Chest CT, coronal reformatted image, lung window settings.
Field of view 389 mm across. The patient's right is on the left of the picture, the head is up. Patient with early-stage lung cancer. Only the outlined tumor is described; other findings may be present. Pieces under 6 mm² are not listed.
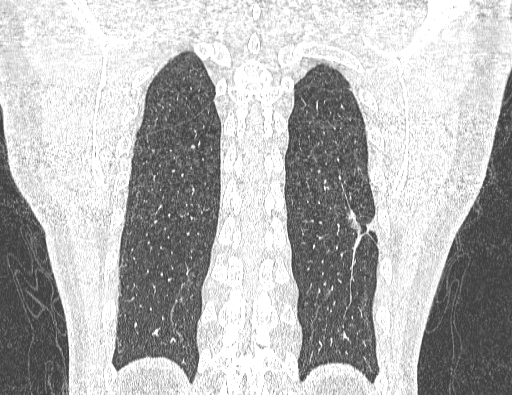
There is a nodule within the left lung, measuring about 2.1 x 1.5 cm on this plane. This is the known early-stage lung cancer.